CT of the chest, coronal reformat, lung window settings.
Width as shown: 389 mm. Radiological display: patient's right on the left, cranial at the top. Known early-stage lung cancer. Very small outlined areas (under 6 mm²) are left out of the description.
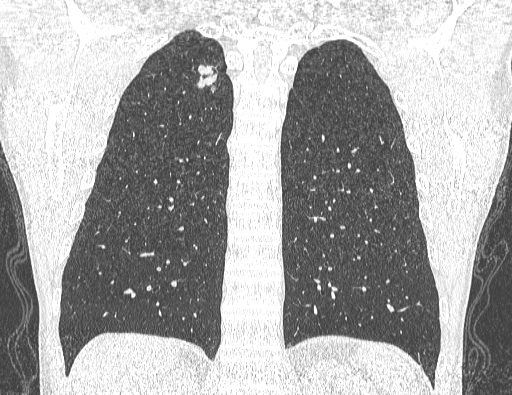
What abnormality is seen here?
This plane shows a solid nodule within the upper right lung, with aerated lung around it, about 24 x 19 mm. In keeping with the known early-stage lung cancer.